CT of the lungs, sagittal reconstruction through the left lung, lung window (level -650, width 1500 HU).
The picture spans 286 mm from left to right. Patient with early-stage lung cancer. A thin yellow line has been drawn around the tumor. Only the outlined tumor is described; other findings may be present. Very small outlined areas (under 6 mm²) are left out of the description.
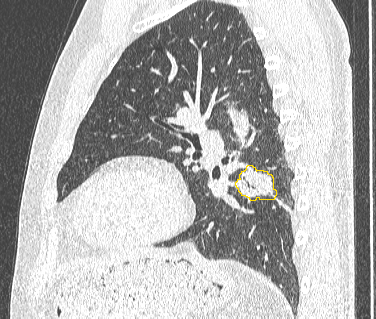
Description: There is a solid nodule in the left lung, surrounded by aerated lung, toward the back, measuring about 32 x 26 mm on this plane.
Conclusion: In keeping with the known early-stage lung cancer.